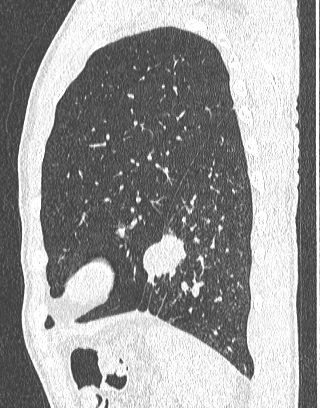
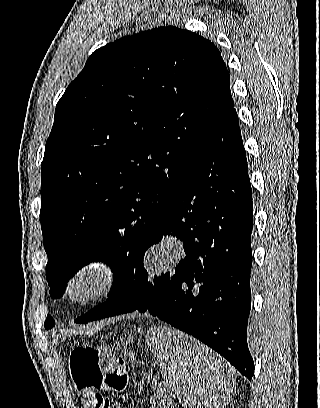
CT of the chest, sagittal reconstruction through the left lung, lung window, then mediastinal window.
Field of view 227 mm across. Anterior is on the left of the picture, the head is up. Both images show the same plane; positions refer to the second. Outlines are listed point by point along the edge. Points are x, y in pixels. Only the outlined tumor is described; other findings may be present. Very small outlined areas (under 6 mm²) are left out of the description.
Description: There is a solid mass in the lower left lung, surrounded by aerated lung, measuring about 3.8 x 3.0 cm on this plane. It has a median density of about 15 HU. Its outline runs through 165,233 173,233 177,238 182,239 184,258 181,259 181,262 178,261 174,268 162,273 153,282 143,269 144,249 158,238 163,239.
IMPRESSION: Primary lung cancer should be considered.